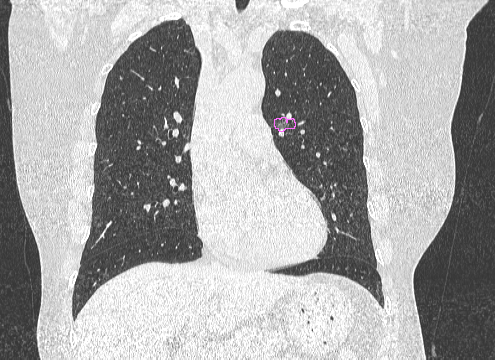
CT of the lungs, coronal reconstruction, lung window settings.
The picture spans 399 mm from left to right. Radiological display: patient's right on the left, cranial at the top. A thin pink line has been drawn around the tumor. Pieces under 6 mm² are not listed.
- Findings: A nodule is seen in the mid left lung, surrounded by aerated lung; it measures about 17 x 12 mm here.
- Impression: Concerning for primary lung cancer.